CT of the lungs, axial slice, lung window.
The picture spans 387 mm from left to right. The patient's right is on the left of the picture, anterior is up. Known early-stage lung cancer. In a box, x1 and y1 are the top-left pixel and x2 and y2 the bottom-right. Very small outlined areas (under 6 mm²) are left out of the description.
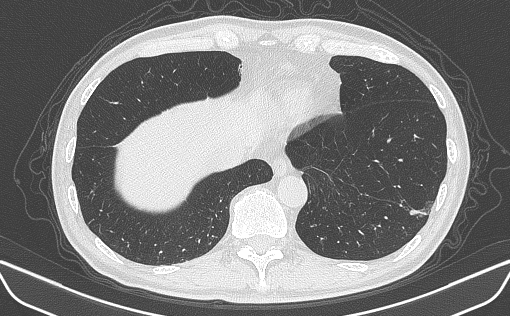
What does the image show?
Nodule in the lower left lung, surrounded by aerated lung, posteriorly, about 5 x 5 mm in this plane. The tumor is larger on the slices above.
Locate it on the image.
Position: x1=409 y1=210 x2=415 y2=215.